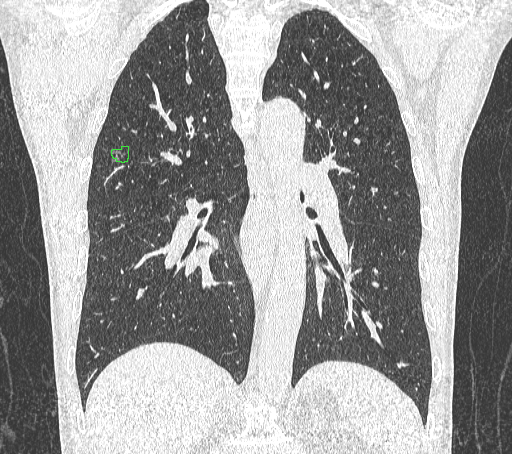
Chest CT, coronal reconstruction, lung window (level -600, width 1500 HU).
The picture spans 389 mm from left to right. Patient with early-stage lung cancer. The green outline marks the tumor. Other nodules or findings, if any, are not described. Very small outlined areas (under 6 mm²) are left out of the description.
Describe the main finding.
This plane shows a nodule in the mid right lung, surrounded by aerated lung, about 1.3 x 1.2 cm. This is the known early-stage lung cancer.